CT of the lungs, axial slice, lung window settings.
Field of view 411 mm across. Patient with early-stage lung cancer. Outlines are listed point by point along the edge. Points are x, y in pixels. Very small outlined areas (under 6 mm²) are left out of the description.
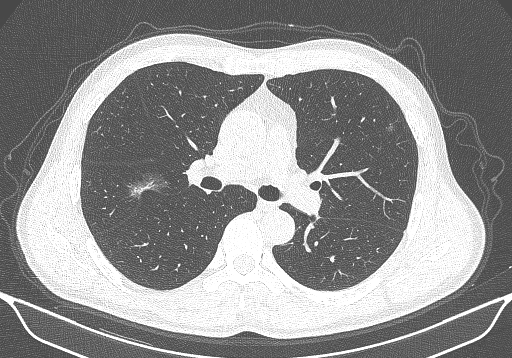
Findings: This slice shows a mass within the mid right lung, with aerated lung around it, about 3.3 x 2.3 cm. Its outline runs through 149,171 155,174 160,174 167,184 166,187 156,187 153,191 151,191 147,186 144,188 146,193 143,199 133,199 129,194 127,187 128,184 144,181 145,174.
Conclusion: In keeping with the known early-stage lung cancer.